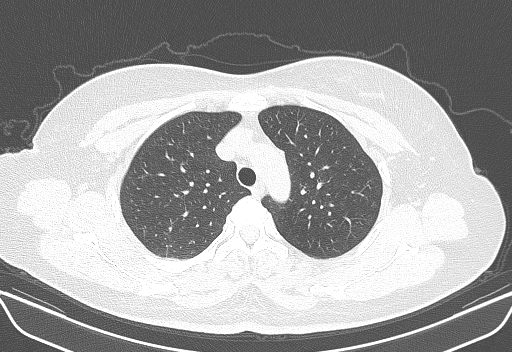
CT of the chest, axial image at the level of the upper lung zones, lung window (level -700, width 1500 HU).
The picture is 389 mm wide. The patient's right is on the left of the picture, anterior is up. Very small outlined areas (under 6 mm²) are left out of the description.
There is a nodule in the upper right lung, surrounded by aerated lung, toward the back, measuring about 17 by 8 mm on this slice. Primary lung cancer should be considered.